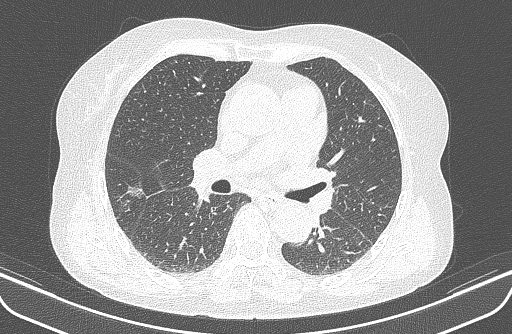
Thoracic CT, axial slice, lung window (level -700, width 1500 HU).
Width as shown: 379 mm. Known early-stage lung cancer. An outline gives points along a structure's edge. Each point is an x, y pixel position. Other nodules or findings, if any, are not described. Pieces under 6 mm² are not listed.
There is a nodule within the mid right lung, with aerated lung around it, measuring about 14 by 9 mm on this slice. This slice lies near the lower end of the tumor. Outline: 132,186 143,188 145,193 144,197 140,198 136,196 134,192 133,193 130,192 129,189.